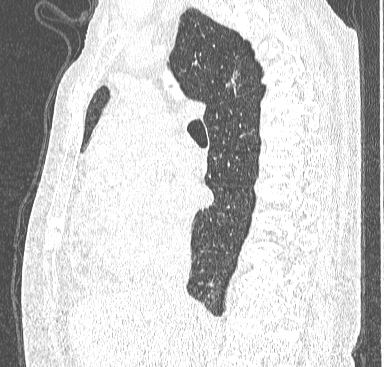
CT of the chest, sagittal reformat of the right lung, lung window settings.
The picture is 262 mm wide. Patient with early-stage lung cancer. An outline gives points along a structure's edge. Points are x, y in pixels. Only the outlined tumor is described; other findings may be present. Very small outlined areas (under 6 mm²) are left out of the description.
Description: There is a nodule within the upper right lung, measuring about 17 by 8 mm on this plane. Outline: 235,67 238,67 240,70 240,75 236,87 232,90 231,88 226,88 226,85 228,82 231,81 232,73.
Summary: This is the known early-stage lung cancer.